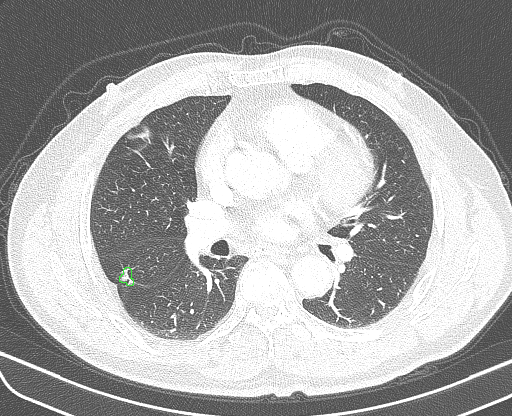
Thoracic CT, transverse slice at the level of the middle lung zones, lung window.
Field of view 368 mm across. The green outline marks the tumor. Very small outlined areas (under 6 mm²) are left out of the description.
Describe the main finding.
There is a nodule within the mid right lung, with aerated lung around it, posteriorly, measuring about 13 by 10 mm on this slice. Suspicious for primary lung cancer.